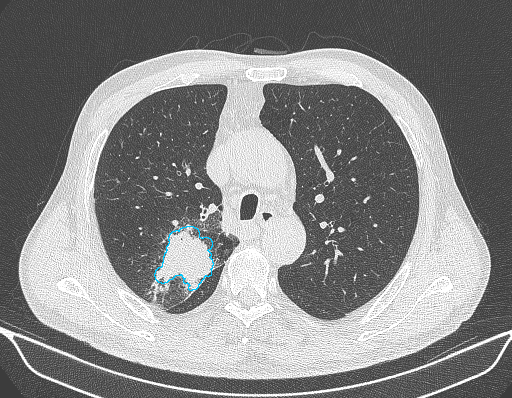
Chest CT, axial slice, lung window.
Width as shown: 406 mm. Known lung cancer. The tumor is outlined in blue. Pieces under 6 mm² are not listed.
Solid mass within the right lung, with aerated lung around it, posteriorly, about 53 by 47 mm in this plane. This is the known lung cancer.